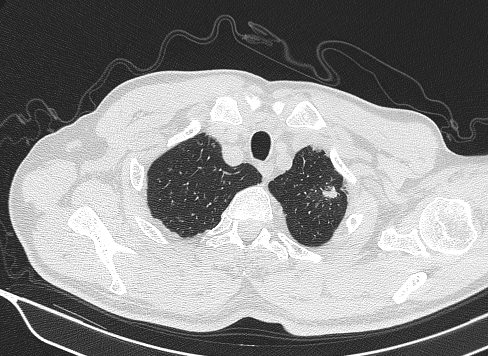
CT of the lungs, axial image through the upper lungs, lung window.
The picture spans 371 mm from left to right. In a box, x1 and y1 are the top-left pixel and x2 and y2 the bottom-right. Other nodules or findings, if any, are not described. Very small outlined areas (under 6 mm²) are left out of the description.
A nodule is seen within the upper left lung, with aerated lung around it; it measures about 1.3 x 1.2 cm here. Its bounding box is x1=323 y1=186 x2=338 y2=199. Concerning for primary lung cancer.